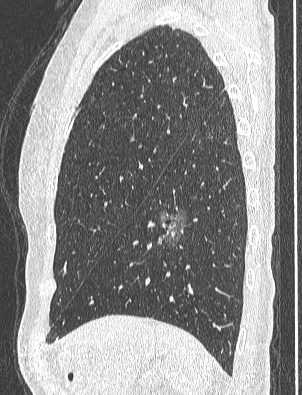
Chest CT, sagittal reformatted image through the left lung, lung window settings.
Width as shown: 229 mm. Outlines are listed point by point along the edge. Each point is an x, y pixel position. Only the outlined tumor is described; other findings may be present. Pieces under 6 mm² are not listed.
FINDINGS: A nodule is seen within the left lung, with aerated lung around it; it measures about 3.2 x 2.6 cm here. Its edge follows 179,208 182,208 188,217 188,225 186,225 184,228 185,232 183,237 179,240 178,244 173,244 172,242 171,244 166,244 164,241 160,242 159,234 163,233 160,212 165,212 165,214 169,216 170,213 177,212.
IMPRESSION: Concerning for primary lung cancer.